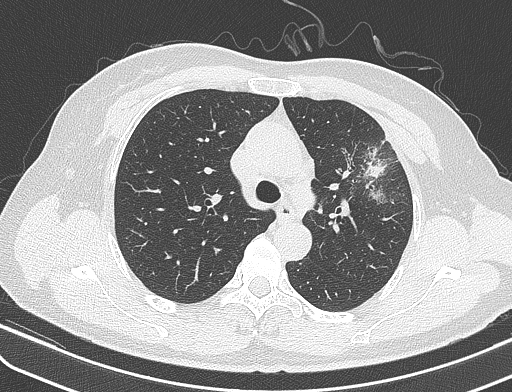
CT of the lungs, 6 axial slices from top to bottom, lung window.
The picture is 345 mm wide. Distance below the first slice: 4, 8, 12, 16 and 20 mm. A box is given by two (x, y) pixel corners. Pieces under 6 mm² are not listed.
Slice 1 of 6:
A lesion is seen within the upper left lung, with aerated lung around it; it measures about 26 by 17 mm here.
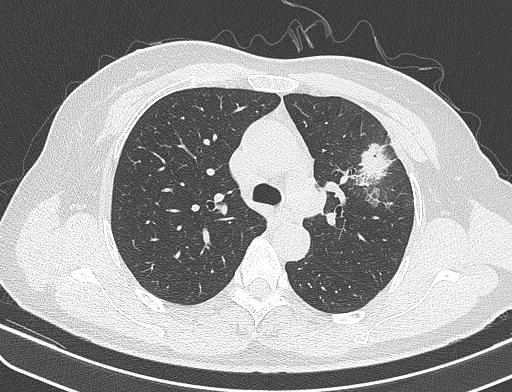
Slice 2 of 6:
There is a solid mass within the left lung, with aerated lung around it, measuring about 3.1 x 2.3 cm on this slice.
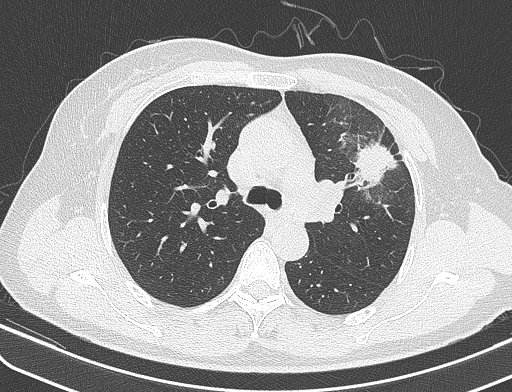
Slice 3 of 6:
It measures about 3.3 x 2.6 cm on this slice.
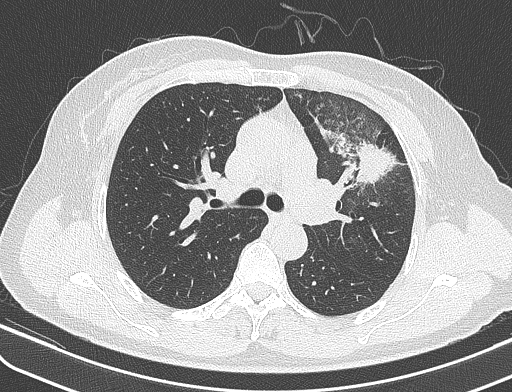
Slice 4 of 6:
It measures about 32 by 29 mm on this slice.
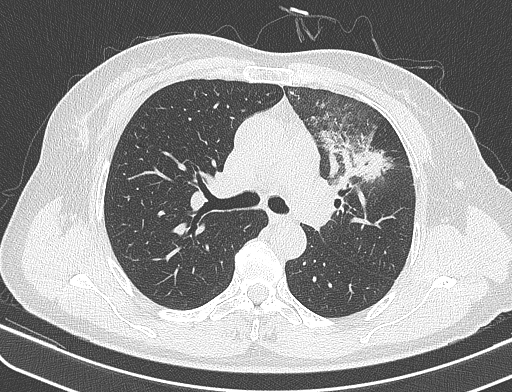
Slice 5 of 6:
There is a solid lesion in the left lung, measuring about 30 x 27 mm on this slice.
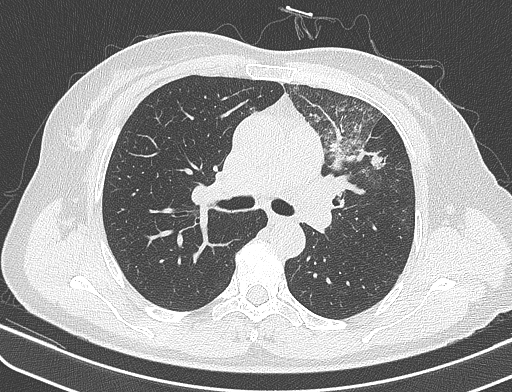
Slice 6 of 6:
Two separate areas of tumor are outlined on this slice. The tumor lies in the left lung, surrounded by aerated lung. Part 1 measures about 1.2 x 1.2 cm. Part 2 measures about 4 x 4 mm. This slice lies near the lower end of the tumor. Part 1. Location on the image: (370, 154)-(385, 169). Part 2. Location on the image: (363, 167)-(368, 171).
Summary: Solid mass measuring 33 by 26 mm on its widest slice and 25 mm from top to bottom, volume about 9.7 mL. Suspicious for primary lung cancer.